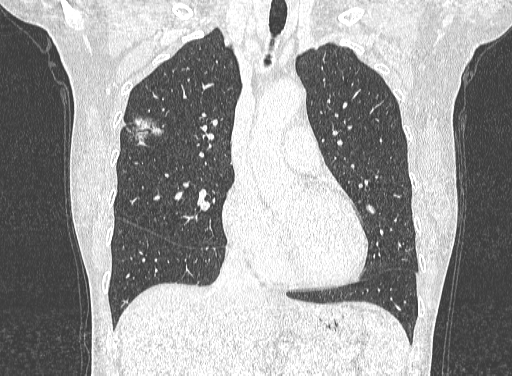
Chest CT, coronal reformat, lung window (level -600, width 1600 HU).
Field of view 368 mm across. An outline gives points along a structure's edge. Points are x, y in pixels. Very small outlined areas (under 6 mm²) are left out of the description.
FINDINGS: A nodule is seen within the right lung, with aerated lung around it; it measures about 2.7 x 2.0 cm here. Its edge follows 135,115 144,115 145,117 146,115 149,115 151,118 155,118 156,124 160,125 164,134 157,135 154,140 151,140 150,138 149,140 144,140 142,137 140,140 137,140 128,130 134,121.
Summary: Concerning for primary lung cancer.